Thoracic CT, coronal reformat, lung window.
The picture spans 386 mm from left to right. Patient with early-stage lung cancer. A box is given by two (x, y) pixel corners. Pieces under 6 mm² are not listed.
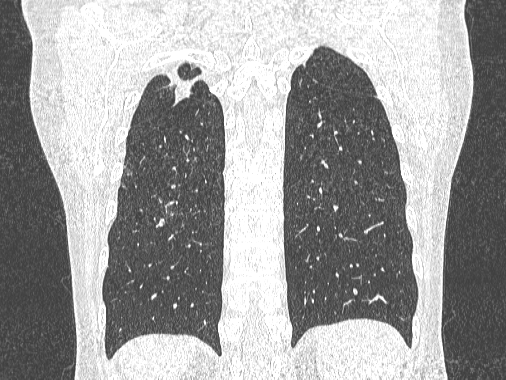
{"findings": "This plane shows a solid lesion in the upper right lung, about 25 x 17 mm.", "position": "It lies within (169, 79)-(199, 96).", "impression": "This is the known early-stage lung cancer."}